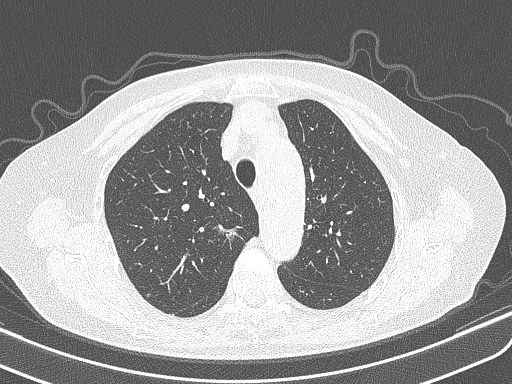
CT of the lungs, axial slice through the upper lungs, lung window settings.
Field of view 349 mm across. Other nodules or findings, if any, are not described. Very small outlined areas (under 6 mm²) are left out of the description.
A nodule is seen within the upper right lung; it measures about 18 x 9 mm here. Concerning for primary lung cancer.